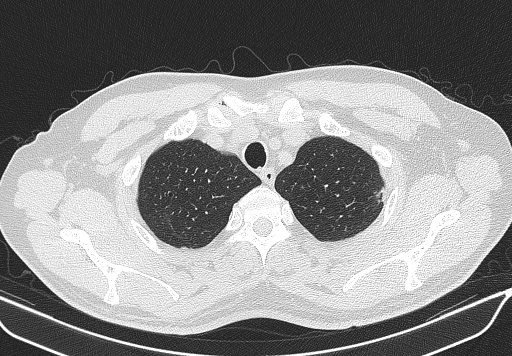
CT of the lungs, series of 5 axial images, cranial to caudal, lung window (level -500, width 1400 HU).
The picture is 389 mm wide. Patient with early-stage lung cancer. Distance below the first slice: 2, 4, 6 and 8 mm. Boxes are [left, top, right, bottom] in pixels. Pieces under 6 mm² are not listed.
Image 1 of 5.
There is a nodule within the upper left lung, measuring about 10 x 10 mm on this slice. It lies within [374, 190, 385, 200].
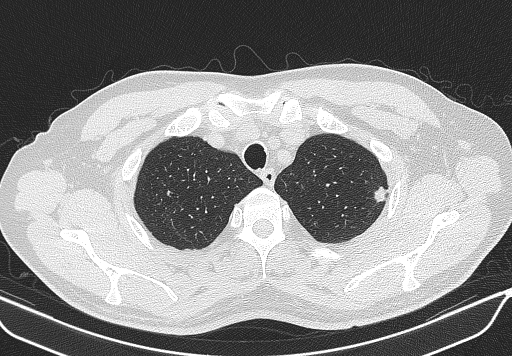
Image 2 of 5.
It measures about 1.3 x 1.1 cm on this slice. Position: [373, 186, 386, 201].
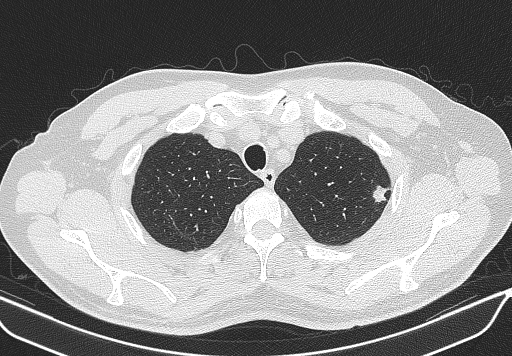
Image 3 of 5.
Solid nodule within the upper left lung, with aerated lung around it, about 13 x 11 mm in this plane. Its bounding box is [372, 186, 385, 202].
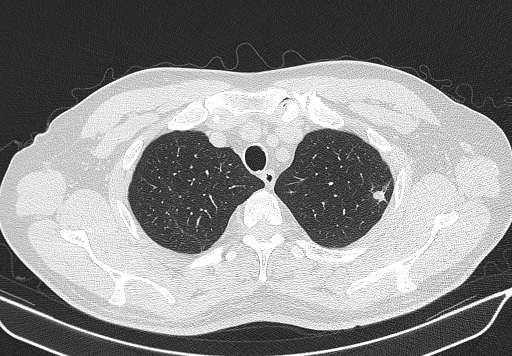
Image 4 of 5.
It measures about 12 by 11 mm on this slice. Location on the image: [373, 187, 385, 201].
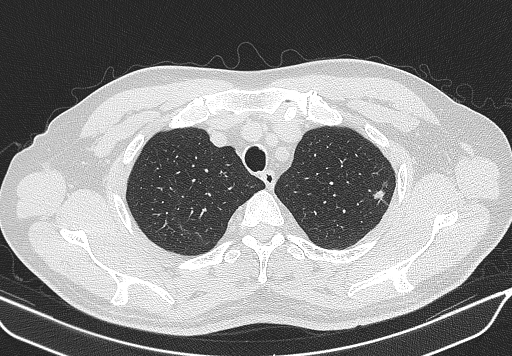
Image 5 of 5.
At this level it is about 10 x 9 mm. Position: [374, 190, 385, 200].
Conclusion: Solid nodule measuring 13 x 11 mm on its widest slice and 13 mm from top to bottom, volume about 0.87 mL. In keeping with the known early-stage lung cancer.